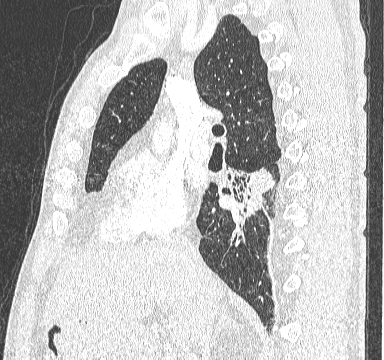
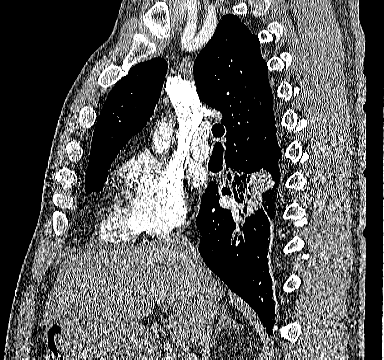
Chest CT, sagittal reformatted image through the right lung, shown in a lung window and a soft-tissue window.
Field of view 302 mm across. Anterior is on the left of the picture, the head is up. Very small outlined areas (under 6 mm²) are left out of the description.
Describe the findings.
A solid mass is seen within the mid right lung, posteriorly; it measures about 38 x 33 mm here. Suspicious for primary lung cancer.